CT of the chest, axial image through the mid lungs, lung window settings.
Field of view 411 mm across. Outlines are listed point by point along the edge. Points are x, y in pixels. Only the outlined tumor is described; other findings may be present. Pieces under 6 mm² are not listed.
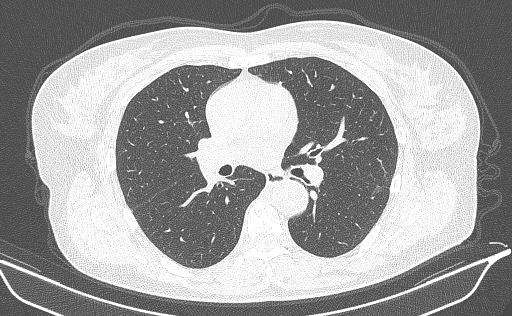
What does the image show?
Nodule in the mid left lung, surrounded by aerated lung, about 1.1 x 1.0 cm in this plane. Concerning for primary lung cancer.
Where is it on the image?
Its edge follows 375,184 382,185 383,189 377,196 374,194 376,191 373,189 373,185.